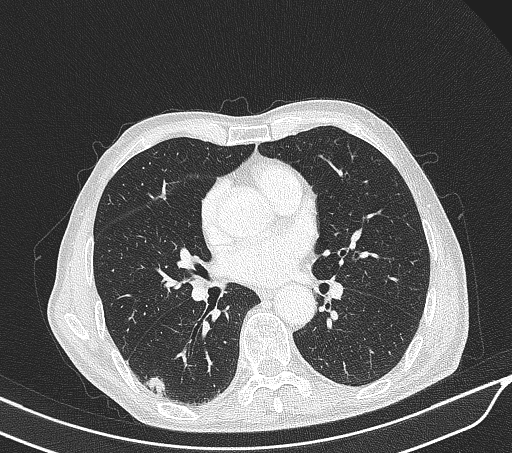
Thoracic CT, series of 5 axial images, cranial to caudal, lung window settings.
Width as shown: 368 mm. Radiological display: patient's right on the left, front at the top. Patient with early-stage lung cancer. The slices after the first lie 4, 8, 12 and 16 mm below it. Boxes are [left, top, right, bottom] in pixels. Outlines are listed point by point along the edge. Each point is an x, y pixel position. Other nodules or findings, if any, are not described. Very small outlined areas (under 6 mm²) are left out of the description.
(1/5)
The outlined tumor is cut in two separate parts on this slice. The tumor lies within the mid right lung, toward the back. Part 1 measures about 14 x 12 mm. Part 2 measures about 5 x 2 mm. Part 1. It lies within [147, 376, 165, 390]. Part 2. Location on the image: [158, 391, 161, 396].
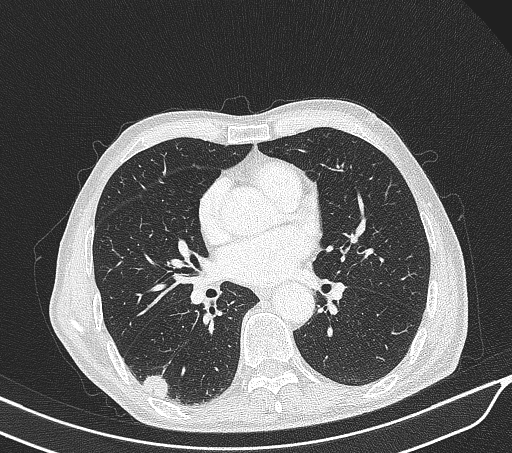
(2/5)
A solid nodule is seen in the right lung, posteriorly; it measures about 2.0 x 1.6 cm here.
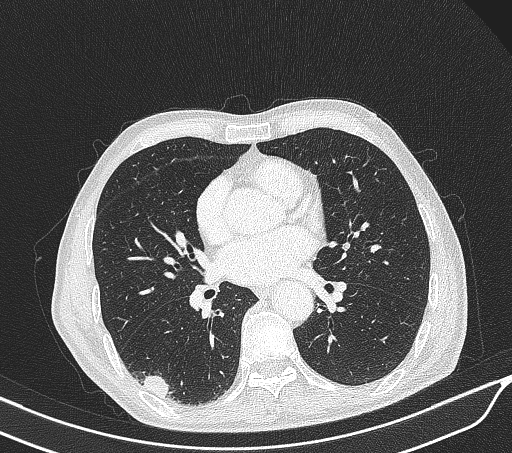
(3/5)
The solid nodule measures about 2.4 x 1.7 cm here.
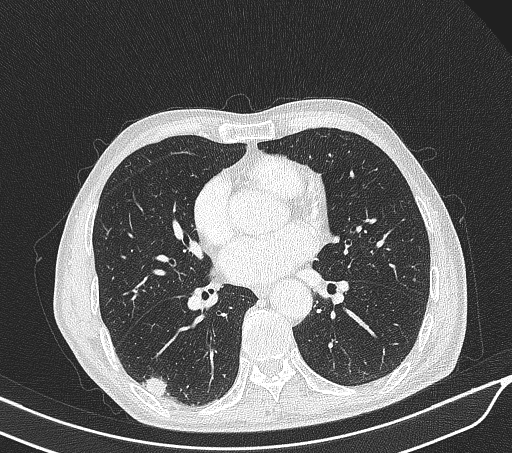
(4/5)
At this level it is about 1.8 x 1.6 cm.
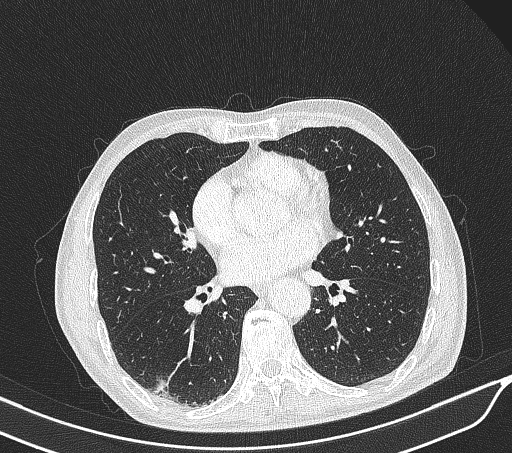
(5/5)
At this level it is about 15 x 7 mm. This slice lies near the lower end of the tumor. Outline: 163,379 166,381 165,384 166,387 162,389 159,393 154,391 150,392 152,387 161,385 162,384 161,381.
Summary: The solid nodule measures 24 x 17 mm at its widest and spans 22 mm craniocaudally. In keeping with the known early-stage lung cancer.